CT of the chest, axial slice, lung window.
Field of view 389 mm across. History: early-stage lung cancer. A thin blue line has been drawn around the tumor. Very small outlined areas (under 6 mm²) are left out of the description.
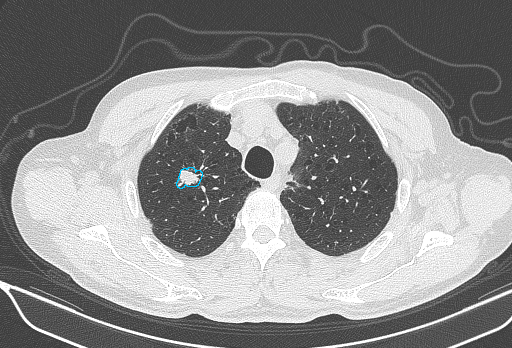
- Findings: There is a solid nodule within the upper right lung, with aerated lung around it, measuring about 21 by 16 mm on this slice.
- Impression: In keeping with the known early-stage lung cancer.